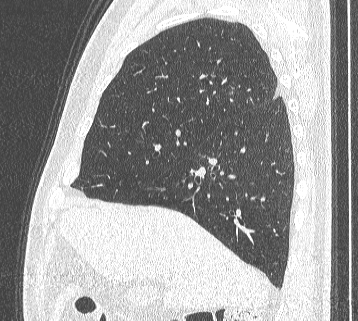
Thoracic CT, sagittal reconstruction through the right lung, lung window settings.
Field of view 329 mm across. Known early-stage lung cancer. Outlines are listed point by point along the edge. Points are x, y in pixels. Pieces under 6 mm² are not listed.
On this image: A pure ground-glass nodule is seen within the right lung, with aerated lung around it, toward the back; it measures about 13 by 8 mm here. Outline: 234,85 237,85 237,89 234,90 235,95 234,96 231,94 229,95 228,91 229,90 233,91 234,90.
Summary: This is the known early-stage lung cancer.